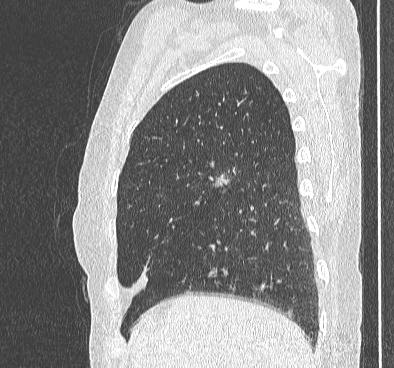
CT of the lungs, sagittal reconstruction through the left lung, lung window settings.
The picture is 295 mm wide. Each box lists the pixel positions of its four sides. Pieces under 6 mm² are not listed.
On this image: Two separate areas of tumor are outlined on this plane. The tumor lies within the mid left lung, with aerated lung around it. Part 1 measures about 1.3 x 1.3 cm. Part 2 measures about 5 by 3 mm. Part 1. Location on the image: left=214, top=172, right=230, bottom=186. Part 2. Position: left=228, top=171, right=231, bottom=176.
IMPRESSION: Suspicious for primary lung cancer.